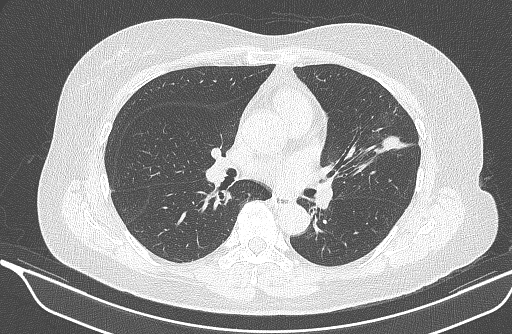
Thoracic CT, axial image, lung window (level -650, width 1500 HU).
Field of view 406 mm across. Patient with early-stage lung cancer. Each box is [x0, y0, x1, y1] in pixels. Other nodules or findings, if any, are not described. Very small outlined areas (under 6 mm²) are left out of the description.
{"findings": "Two separate areas of tumor are outlined on this slice. The tumor lies in the mid left lung, surrounded by aerated lung. Part 1 measures about 22 x 18 mm. Part 2 measures about 5 x 4 mm.", "position": "Part 1. Location on the image: [377, 131, 403, 153]. Part 2. Location on the image: [375, 134, 377, 139].", "impression": "In keeping with the known early-stage lung cancer."}